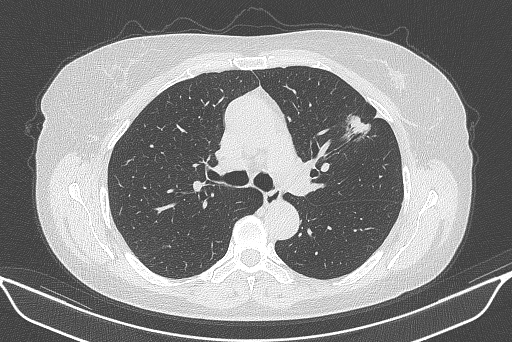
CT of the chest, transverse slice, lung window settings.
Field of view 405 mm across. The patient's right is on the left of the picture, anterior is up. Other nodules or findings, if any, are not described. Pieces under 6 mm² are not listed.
Findings: There is a lesion within the left lung, with aerated lung around it, toward the front, measuring about 26 x 24 mm on this slice.
Summary: Suspicious for primary lung cancer.